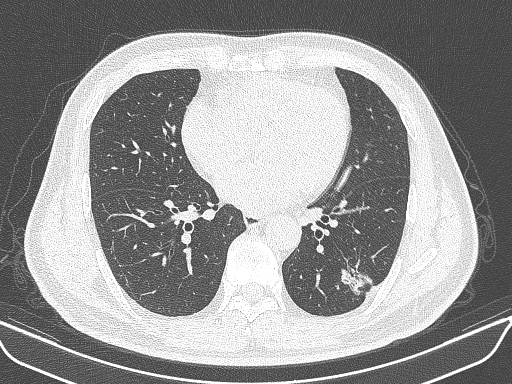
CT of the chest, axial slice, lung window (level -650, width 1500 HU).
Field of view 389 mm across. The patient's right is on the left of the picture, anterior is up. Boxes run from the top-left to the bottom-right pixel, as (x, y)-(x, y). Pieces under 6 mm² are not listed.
A nodule is seen in the left lung, toward the back; it measures about 28 x 20 mm here. Position: (339, 270)-(372, 296). Concerning for primary lung cancer.